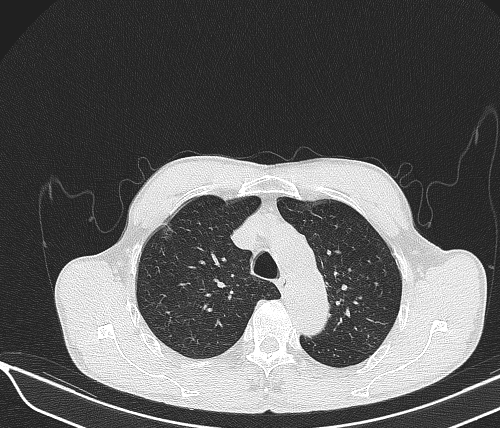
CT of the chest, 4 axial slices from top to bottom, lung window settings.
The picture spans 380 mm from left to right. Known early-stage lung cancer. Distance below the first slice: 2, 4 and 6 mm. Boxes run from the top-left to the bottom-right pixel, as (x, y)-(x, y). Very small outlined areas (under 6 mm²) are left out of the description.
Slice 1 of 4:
This slice shows a ground-glass nodule within the upper right lung, with aerated lung around it, anteriorly, about 13 by 10 mm. It lies within (160, 225)-(172, 240).
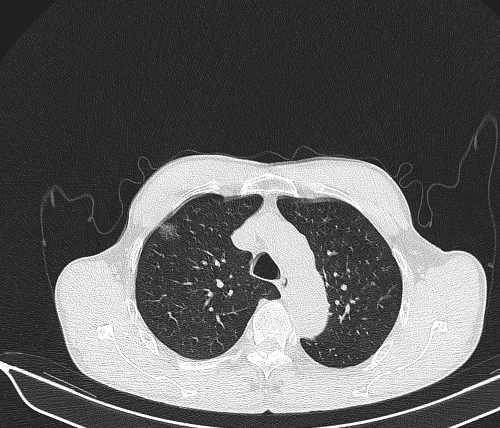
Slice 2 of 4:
At this level it is about 16 by 14 mm.
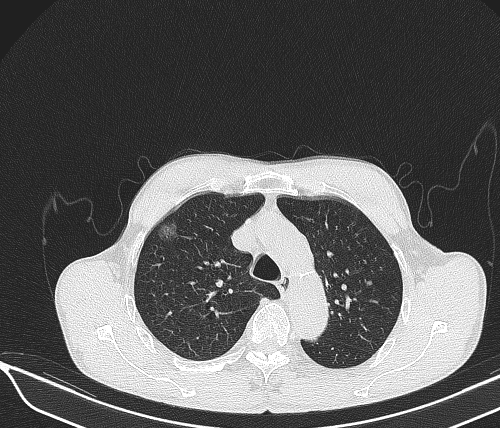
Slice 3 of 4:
At this level it is about 16 by 14 mm.
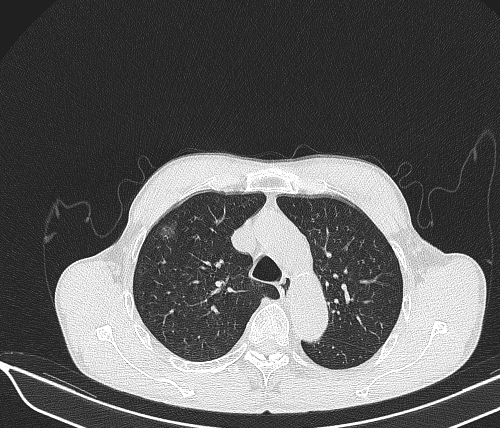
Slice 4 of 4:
It measures about 15 x 14 mm on this slice.
Impression: The ground-glass nodule measures 16 by 14 mm at its widest and spans 12 mm craniocaudally. In keeping with the known early-stage lung cancer.